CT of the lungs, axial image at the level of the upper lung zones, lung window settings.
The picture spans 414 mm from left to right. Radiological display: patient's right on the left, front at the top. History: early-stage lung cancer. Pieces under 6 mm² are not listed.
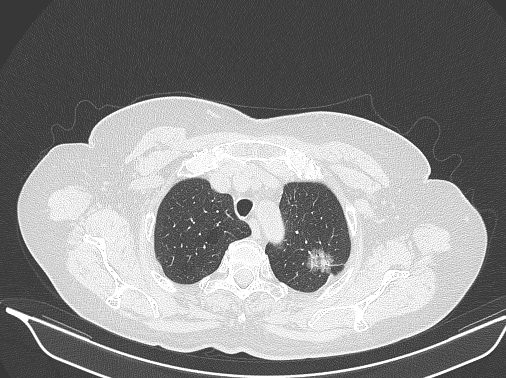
FINDINGS: Nodule in the upper left lung, surrounded by aerated lung, toward the back, about 2.4 x 2.3 cm in this plane.
Conclusion: In keeping with the known early-stage lung cancer.